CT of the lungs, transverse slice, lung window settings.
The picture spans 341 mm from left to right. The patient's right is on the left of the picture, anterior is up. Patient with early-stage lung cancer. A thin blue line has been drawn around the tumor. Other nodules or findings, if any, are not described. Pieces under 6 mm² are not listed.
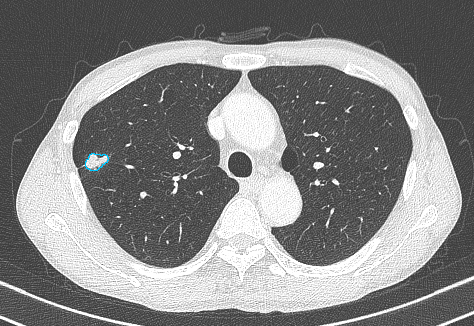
Findings: Nodule within the right lung, with aerated lung around it, about 17 by 12 mm in this plane.
Summary: This is the known early-stage lung cancer.